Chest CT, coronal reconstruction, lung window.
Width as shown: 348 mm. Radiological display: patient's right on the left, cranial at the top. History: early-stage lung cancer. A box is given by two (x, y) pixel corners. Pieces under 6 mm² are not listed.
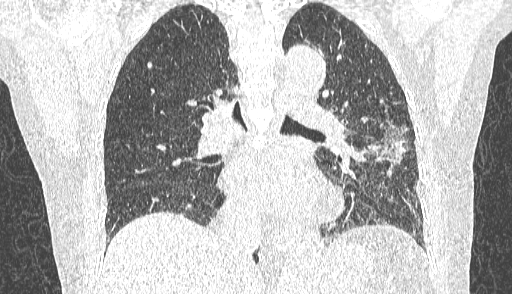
There is a nodule in the mid left lung, surrounded by aerated lung, measuring about 33 x 28 mm on this plane. Its bounding box is (377, 119)-(410, 164). This is the known early-stage lung cancer.